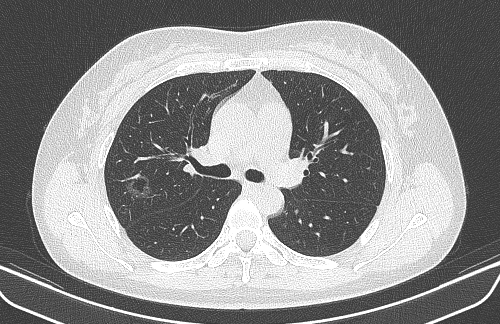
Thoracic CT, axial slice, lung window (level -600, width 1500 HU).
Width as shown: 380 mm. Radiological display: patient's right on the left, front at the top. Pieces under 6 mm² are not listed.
FINDINGS: A nodule is seen within the right lung, with aerated lung around it; it measures about 2.2 x 1.8 cm here.
Conclusion: Suspicious for primary lung cancer.